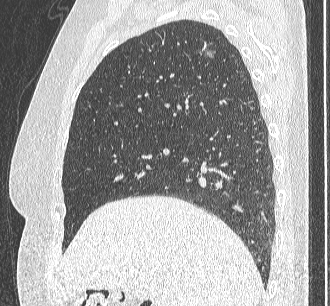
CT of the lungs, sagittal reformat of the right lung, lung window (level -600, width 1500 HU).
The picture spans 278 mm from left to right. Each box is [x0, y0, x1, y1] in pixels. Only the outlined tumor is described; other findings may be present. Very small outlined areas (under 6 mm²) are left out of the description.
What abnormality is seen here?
There is a nodule in the upper right lung, surrounded by aerated lung, toward the back, measuring about 14 x 12 mm on this plane. Concerning for primary lung cancer.
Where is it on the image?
Position: [203, 46, 215, 61].